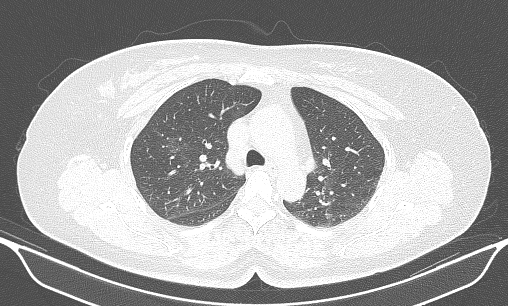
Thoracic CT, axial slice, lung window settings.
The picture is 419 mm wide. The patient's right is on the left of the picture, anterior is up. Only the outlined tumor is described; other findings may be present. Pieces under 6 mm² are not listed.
FINDINGS: Nodule in the right lung, surrounded by aerated lung, about 16 by 14 mm in this plane.
Impression: Concerning for primary lung cancer.